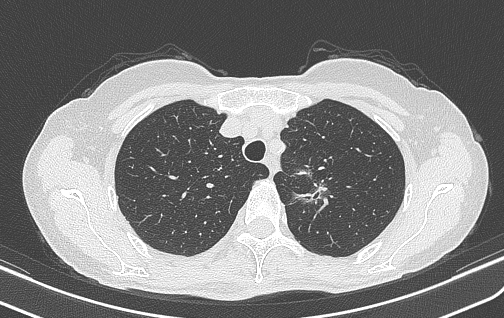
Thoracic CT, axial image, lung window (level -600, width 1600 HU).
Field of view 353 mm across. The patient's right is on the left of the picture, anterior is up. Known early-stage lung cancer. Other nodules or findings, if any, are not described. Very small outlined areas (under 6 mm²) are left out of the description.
{"findings": "There is a lesion in the upper left lung, measuring about 18 x 12 mm on this slice. This slice lies near the upper end of the tumor."}